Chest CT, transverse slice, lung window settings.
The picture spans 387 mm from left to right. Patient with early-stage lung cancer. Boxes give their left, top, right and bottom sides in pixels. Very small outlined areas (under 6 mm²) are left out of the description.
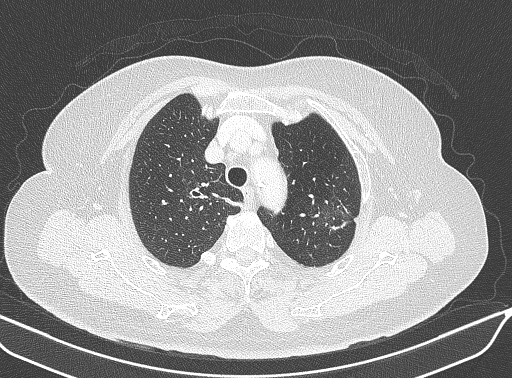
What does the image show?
There is a lesion in the upper left lung, surrounded by aerated lung, measuring about 24 x 22 mm on this slice. This is the known early-stage lung cancer.
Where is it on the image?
Its bounding box is left=316, top=201, right=346, bottom=229.